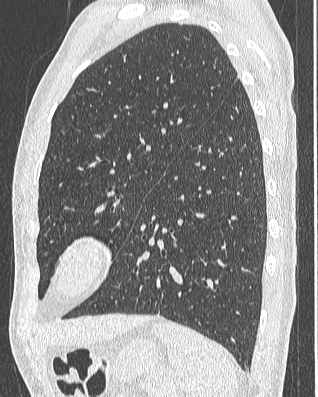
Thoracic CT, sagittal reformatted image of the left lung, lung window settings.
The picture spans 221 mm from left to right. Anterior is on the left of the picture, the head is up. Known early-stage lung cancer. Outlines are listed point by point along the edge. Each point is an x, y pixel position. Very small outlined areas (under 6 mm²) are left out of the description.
- Findings: This plane shows a nodule within the mid left lung, with aerated lung around it, anteriorly, about 8 x 7 mm. Only the margin of the tumor lies in this plane.
- Position: 96,131 99,131 102,134 101,140 98,140 96,137 94,137.